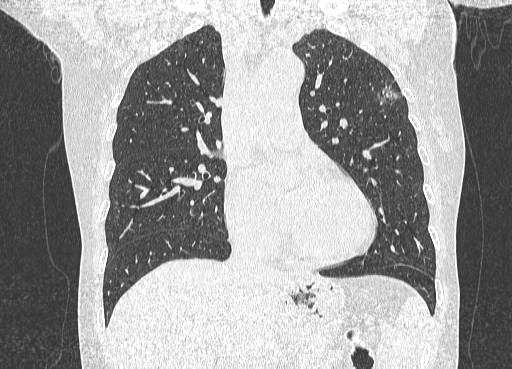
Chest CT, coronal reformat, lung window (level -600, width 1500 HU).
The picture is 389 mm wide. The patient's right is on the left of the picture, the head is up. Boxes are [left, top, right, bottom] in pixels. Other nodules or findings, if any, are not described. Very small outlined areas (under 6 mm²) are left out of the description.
- Findings: A nodule is seen within the upper left lung, with aerated lung around it; it measures about 19 x 16 mm here.
- Position: It lies within [377, 86, 401, 103].
- Impression: Concerning for primary lung cancer.